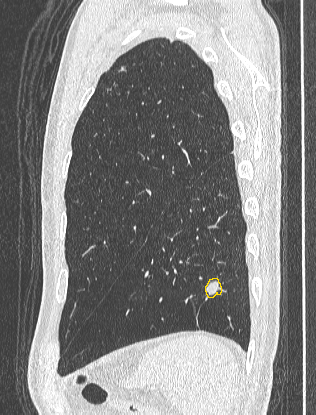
Thoracic CT, sagittal reformat through the left lung, lung window.
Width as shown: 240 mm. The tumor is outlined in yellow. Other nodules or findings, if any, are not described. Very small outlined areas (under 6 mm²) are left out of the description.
FINDINGS: There is a nodule within the lower left lung, with aerated lung around it, posteriorly, measuring about 1.5 x 1.2 cm on this plane.
IMPRESSION: Primary lung cancer should be considered.